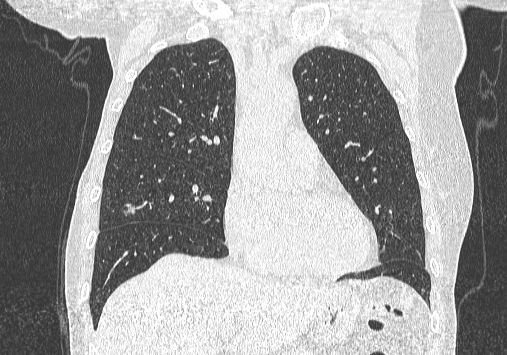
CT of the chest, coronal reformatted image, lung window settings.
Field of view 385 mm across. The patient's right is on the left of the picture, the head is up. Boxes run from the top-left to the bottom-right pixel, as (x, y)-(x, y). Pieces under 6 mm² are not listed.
This plane shows a nodule within the right lung, with aerated lung around it, about 11 x 9 mm. Location on the image: (123, 207)-(134, 217). Suspicious for primary lung cancer.